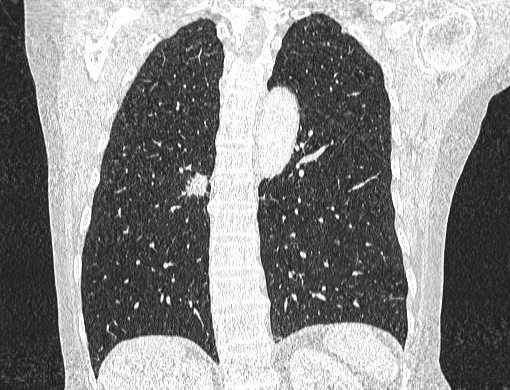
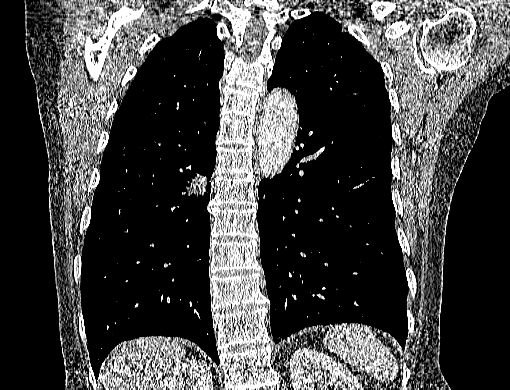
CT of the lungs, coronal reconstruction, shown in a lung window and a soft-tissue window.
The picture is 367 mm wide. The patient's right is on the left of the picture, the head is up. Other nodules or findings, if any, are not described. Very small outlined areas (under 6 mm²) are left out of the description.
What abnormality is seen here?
This plane shows a solid nodule within the mid right lung, about 25 by 23 mm. Primary lung cancer should be considered.